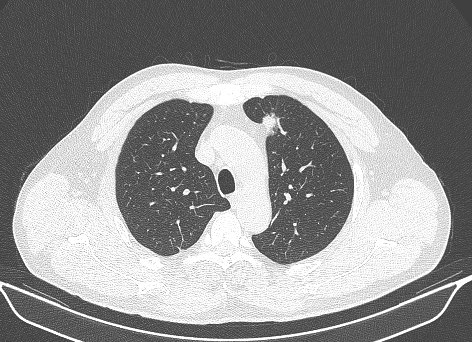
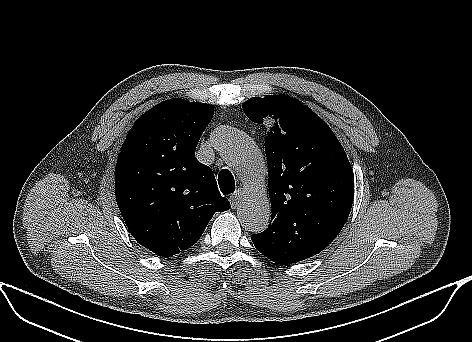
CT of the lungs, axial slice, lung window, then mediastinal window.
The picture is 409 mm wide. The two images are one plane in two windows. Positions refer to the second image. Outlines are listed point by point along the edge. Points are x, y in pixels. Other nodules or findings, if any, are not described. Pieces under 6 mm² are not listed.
Findings: This slice shows a nodule in the upper left lung, toward the front, about 2.3 x 1.8 cm. Its outline runs through (272, 113) (278, 115) (280, 118) (279, 121) (280, 122) (279, 126) (280, 127) (280, 133) (277, 136) (267, 132) (265, 127) (260, 124) (260, 122) (262, 120) (262, 116) (264, 114) (271, 114).
Impression: Suspicious for primary lung cancer.